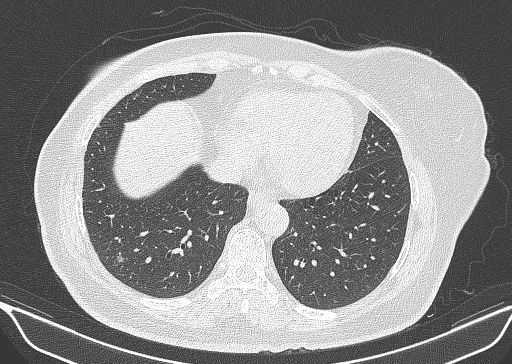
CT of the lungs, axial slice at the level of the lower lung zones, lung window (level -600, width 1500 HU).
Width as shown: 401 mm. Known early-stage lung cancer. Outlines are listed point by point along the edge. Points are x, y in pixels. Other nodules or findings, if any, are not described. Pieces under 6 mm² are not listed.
On this image: A nodule is seen within the lower right lung, with aerated lung around it, posteriorly; it measures about 11 x 9 mm here. Its edge follows (120, 252) (123, 254) (122, 256) (123, 257) (126, 256) (128, 258) (123, 263) (119, 262) (116, 259) (116, 255).
Summary: This is the known early-stage lung cancer.